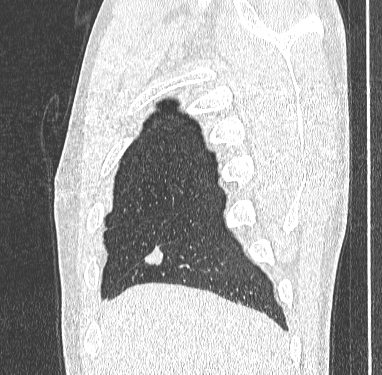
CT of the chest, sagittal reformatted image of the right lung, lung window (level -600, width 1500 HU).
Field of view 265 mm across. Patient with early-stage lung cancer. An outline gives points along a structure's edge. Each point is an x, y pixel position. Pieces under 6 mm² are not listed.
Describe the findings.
A nodule is seen in the lower right lung, surrounded by aerated lung; it measures about 1.5 x 1.4 cm here. This is the known early-stage lung cancer.
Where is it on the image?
Its edge follows 155,247 158,247 158,250 162,252 162,260 159,266 154,266 153,264 149,264 147,261 143,260 143,257 145,257 149,252 151,252.